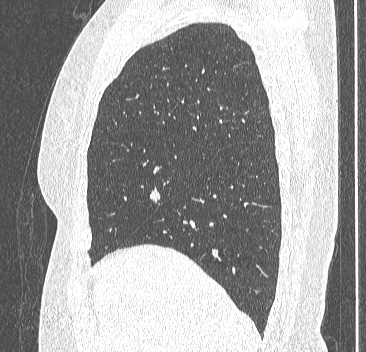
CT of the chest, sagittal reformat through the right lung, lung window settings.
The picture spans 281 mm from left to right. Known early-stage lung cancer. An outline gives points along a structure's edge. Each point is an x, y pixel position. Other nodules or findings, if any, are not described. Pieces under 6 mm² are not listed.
This plane shows a solid nodule within the right lung, with aerated lung around it, about 11 by 10 mm. Its edge follows 153,189 159,190 160,193 159,201 154,202 150,200 150,193. In keeping with the known early-stage lung cancer.